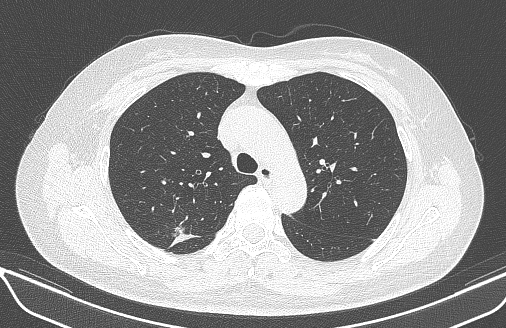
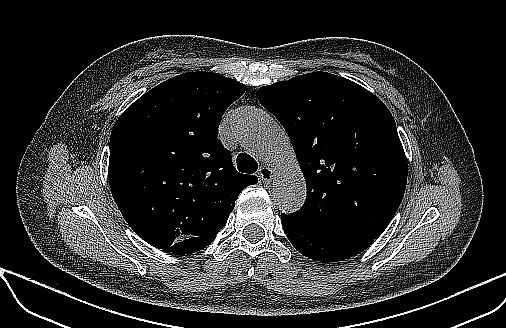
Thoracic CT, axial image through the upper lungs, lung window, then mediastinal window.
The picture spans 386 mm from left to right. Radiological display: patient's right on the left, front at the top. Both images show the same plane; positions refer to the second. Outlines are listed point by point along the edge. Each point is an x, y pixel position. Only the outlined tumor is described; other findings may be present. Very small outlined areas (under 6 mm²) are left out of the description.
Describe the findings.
Lesion within the upper right lung, with aerated lung around it, posteriorly, about 24 x 13 mm in this plane. Suspicious for primary lung cancer.
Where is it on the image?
Outline: 178,227 182,227 186,232 200,233 200,236 195,235 194,237 183,240 177,245 173,245 172,241 176,237 173,235 178,230.